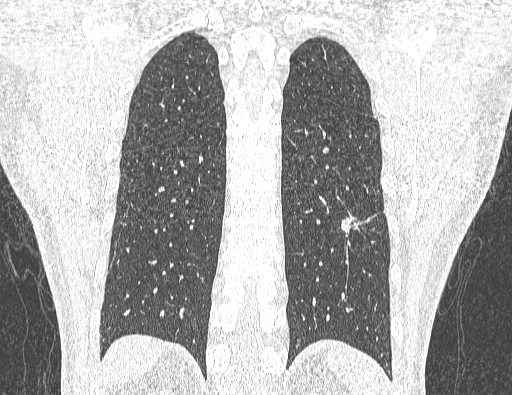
Thoracic CT, coronal reformatted image, lung window (level -650, width 1500 HU).
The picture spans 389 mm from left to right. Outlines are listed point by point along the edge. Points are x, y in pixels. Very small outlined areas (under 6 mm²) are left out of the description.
On this image: This plane shows a nodule within the left lung, with aerated lung around it, about 2.2 x 1.8 cm. Outline: (349, 213) (353, 217) (355, 216) (357, 220) (368, 221) (367, 225) (363, 224) (359, 228) (356, 228) (352, 232) (351, 236) (347, 232) (342, 231) (340, 224) (340, 221) (345, 220) (346, 216).
Summary: Concerning for primary lung cancer.